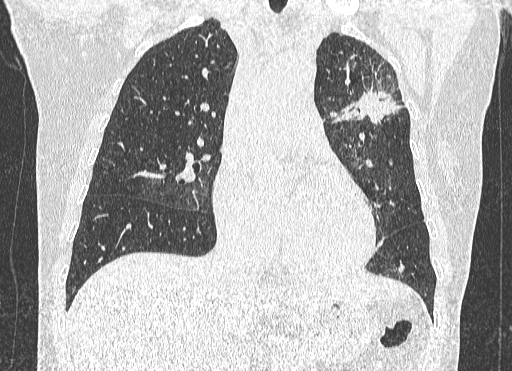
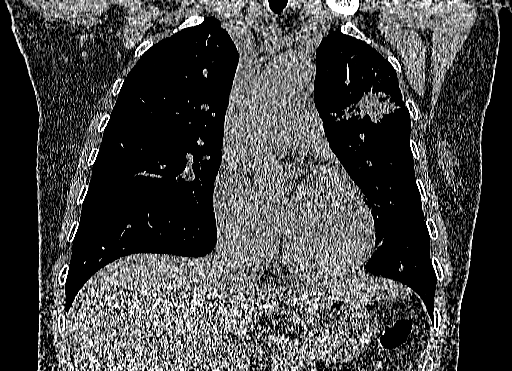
Chest CT, coronal reconstruction, lung window, then mediastinal window.
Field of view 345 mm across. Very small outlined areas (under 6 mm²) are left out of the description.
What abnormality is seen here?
There is a solid mass within the left lung, with aerated lung around it, measuring about 31 by 24 mm on this plane. Primary lung cancer should be considered.